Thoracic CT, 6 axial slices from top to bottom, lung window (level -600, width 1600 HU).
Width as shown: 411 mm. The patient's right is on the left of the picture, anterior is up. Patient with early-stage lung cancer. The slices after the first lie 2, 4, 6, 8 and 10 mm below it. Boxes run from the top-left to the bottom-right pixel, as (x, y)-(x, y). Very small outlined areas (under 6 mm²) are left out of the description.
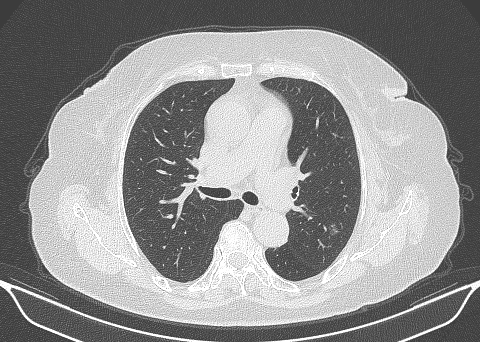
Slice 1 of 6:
Nodule within the left lung, with aerated lung around it, toward the back, about 10 by 8 mm in this plane. Location on the image: (330, 224)-(336, 234).
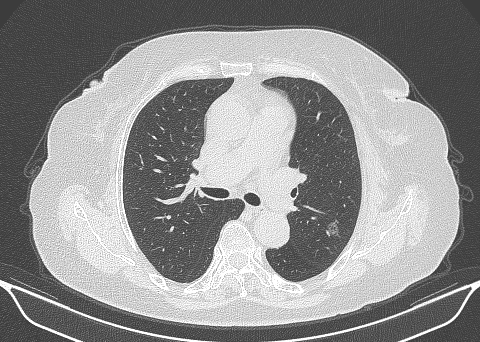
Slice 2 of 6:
It measures about 13 by 11 mm on this slice. Its bounding box is (329, 222)-(339, 235).
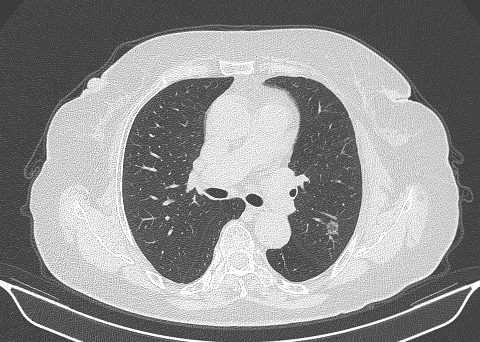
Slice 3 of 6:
At this level it is about 1.4 x 1.2 cm. It lies within (328, 221)-(339, 235).
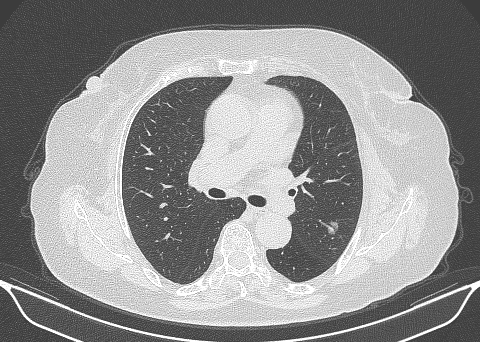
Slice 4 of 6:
It measures about 12 x 10 mm on this slice. Position: (328, 221)-(338, 234).
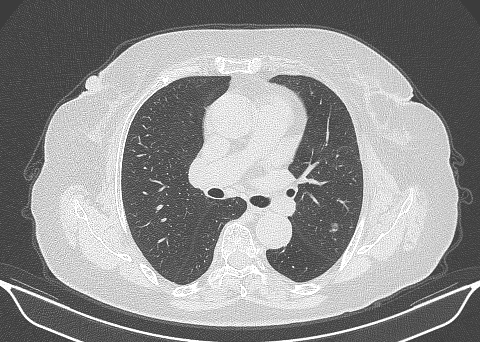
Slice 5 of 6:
Nodule in the mid left lung, surrounded by aerated lung, toward the back, about 10 x 8 mm in this plane. It lies within (329, 223)-(338, 233).
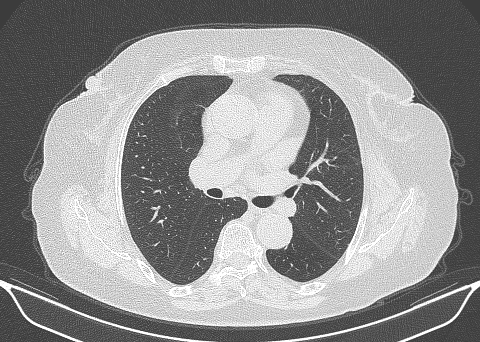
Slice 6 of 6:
At this level it is about 6 x 6 mm. This slice lies near the lower end of the tumor. It lies within (332, 224)-(337, 229).
Impression: The nodule measures 14 x 12 mm at its widest and spans 15 mm craniocaudally. This is the known early-stage lung cancer.